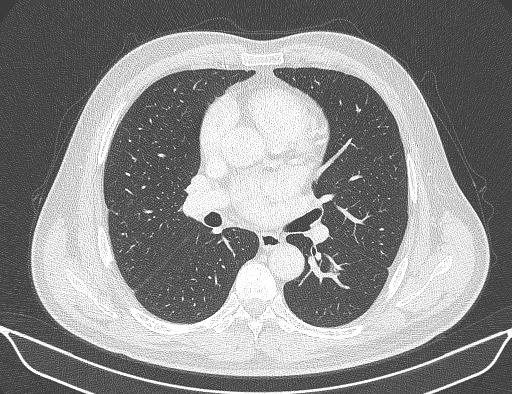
CT of the chest, axial image through the mid lungs, lung window settings.
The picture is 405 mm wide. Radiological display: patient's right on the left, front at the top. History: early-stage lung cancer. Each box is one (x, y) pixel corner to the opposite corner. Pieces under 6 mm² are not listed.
Description: There is a nodule in the mid left lung, surrounded by aerated lung, toward the back, measuring about 1.4 x 1.1 cm on this slice. Location on the image: (327, 262) to (339, 279).
IMPRESSION: In keeping with the known early-stage lung cancer.